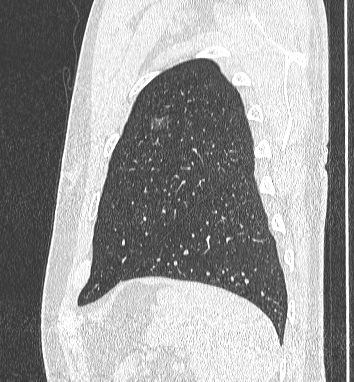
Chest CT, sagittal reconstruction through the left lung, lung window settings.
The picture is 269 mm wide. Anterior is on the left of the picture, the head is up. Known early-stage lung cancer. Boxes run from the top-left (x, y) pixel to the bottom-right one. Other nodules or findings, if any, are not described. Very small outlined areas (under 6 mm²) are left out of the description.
{"findings": "This plane shows a nodule in the left lung, surrounded by aerated lung, about 18 x 15 mm.", "position": "It lies within (152, 112) to (168, 131).", "impression": "In keeping with the known early-stage lung cancer."}